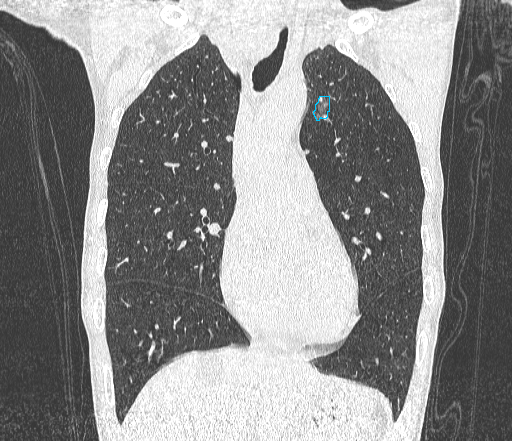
CT of the lungs, coronal reformat, lung window (level -600, width 1500 HU).
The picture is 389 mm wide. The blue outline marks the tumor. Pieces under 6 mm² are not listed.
On this image: Nodule in the upper left lung, surrounded by aerated lung, about 19 x 11 mm in this plane.
Summary: Concerning for primary lung cancer.